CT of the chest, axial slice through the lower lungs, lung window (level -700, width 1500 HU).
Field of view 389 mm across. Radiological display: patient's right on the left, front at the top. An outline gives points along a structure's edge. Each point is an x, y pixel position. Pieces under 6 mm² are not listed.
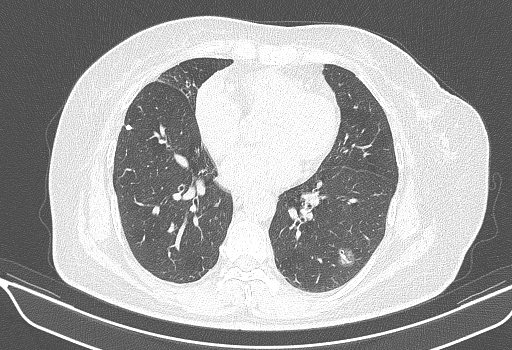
A nodule is seen in the lower left lung, surrounded by aerated lung, toward the back; it measures about 17 x 14 mm here. Its edge follows 340,248 342,249 348,248 352,251 353,254 357,258 357,260 348,267 339,262 338,259 341,256 338,254 337,251. Suspicious for primary lung cancer.